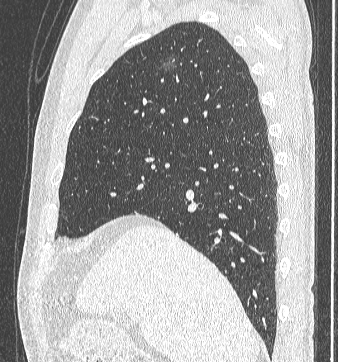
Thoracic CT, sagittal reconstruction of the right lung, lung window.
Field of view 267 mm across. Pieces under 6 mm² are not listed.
Findings: This plane shows a nodule within the upper right lung, with aerated lung around it, about 1.6 x 1.3 cm.
Summary: Suspicious for primary lung cancer.